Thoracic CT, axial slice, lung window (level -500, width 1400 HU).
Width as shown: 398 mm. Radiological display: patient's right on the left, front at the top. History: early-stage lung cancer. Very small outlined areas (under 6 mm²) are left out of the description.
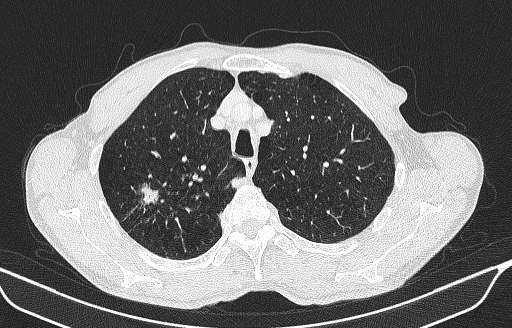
Description: This slice shows a nodule within the upper right lung, with aerated lung around it, about 18 x 16 mm.
IMPRESSION: This is the known early-stage lung cancer.